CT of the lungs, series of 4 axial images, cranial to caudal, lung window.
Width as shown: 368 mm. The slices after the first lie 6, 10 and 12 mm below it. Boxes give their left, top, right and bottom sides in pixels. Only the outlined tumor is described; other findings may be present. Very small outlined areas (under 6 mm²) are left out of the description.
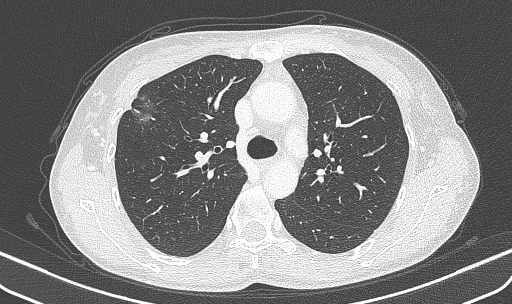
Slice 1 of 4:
Nodule in the right lung, surrounded by aerated lung, toward the front, about 1.8 x 1.6 cm in this plane. Location on the image: left=134, top=100, right=154, bottom=122.
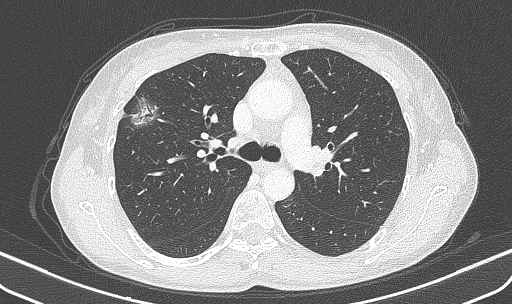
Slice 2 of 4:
At this level it is about 26 by 20 mm. Position: left=129, top=97, right=161, bottom=129.
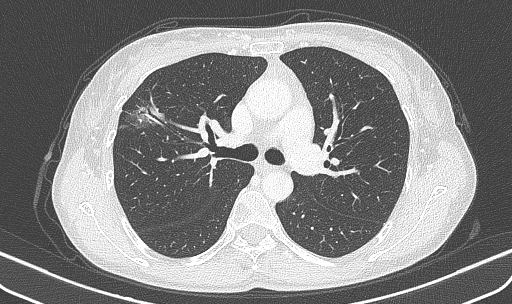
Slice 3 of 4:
Nodule within the mid right lung, with aerated lung around it, about 26 x 22 mm in this plane. Position: left=129, top=100, right=164, bottom=129.
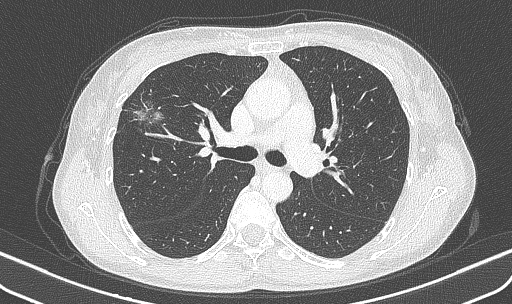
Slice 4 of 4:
It measures about 2.4 x 2.1 cm on this slice. It lies within left=132, top=102, right=164, bottom=129.
Impression: Nodule measuring 26 x 22 mm on its widest slice and 18 mm from top to bottom, volume about 4.8 mL. Concerning for primary lung cancer.